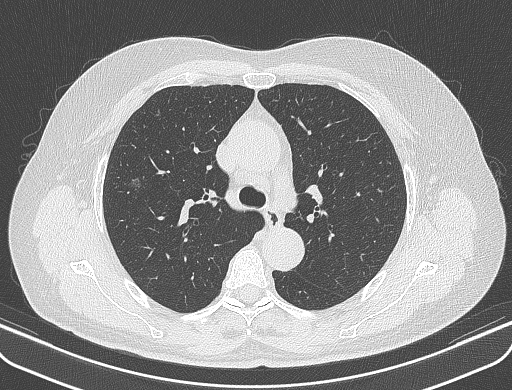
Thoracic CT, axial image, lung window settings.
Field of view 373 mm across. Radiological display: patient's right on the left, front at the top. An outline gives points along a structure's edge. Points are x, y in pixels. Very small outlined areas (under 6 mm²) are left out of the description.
A nodule is seen in the upper right lung, surrounded by aerated lung; it measures about 12 x 11 mm here. Its outline runs through 136,176 139,177 142,182 143,189 139,189 135,192 132,188 130,188 129,185 130,182. Concerning for primary lung cancer.